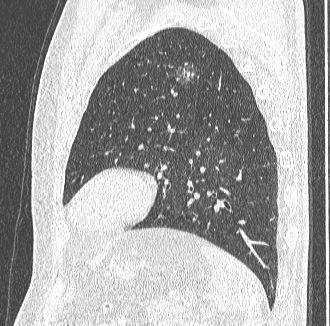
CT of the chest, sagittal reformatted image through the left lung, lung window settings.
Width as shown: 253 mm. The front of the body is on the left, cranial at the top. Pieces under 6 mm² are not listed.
FINDINGS: A nodule is seen within the upper left lung, with aerated lung around it; it measures about 24 x 18 mm here.
Impression: Suspicious for primary lung cancer.